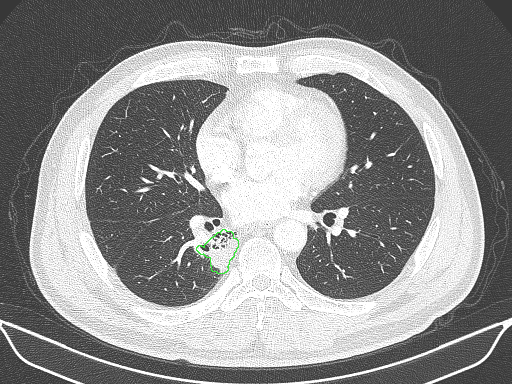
CT of the lungs, axial slice, lung window settings.
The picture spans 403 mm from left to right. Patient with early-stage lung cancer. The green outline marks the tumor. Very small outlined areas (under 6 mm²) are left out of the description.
Solid mass in the mid right lung, posteriorly, about 34 x 32 mm in this plane. This is the known early-stage lung cancer.